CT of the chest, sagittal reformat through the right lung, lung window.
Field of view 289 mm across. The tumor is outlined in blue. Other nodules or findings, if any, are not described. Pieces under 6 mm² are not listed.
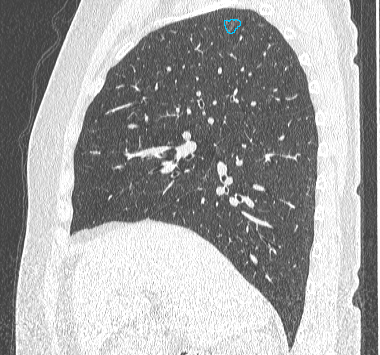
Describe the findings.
Nodule within the upper right lung, with aerated lung around it, about 1.2 x 1.1 cm in this plane. Suspicious for primary lung cancer.